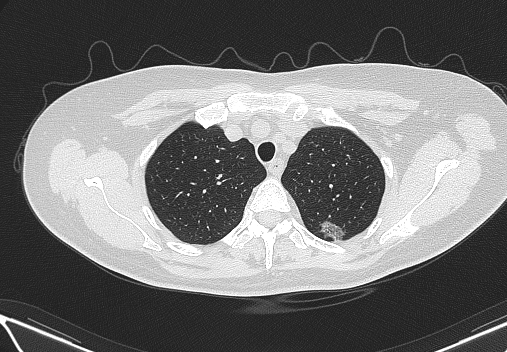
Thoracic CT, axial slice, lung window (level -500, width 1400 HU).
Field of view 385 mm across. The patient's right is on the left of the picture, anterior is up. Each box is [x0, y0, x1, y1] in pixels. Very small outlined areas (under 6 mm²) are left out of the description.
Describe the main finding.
There is a nodule within the upper left lung, posteriorly, measuring about 21 x 16 mm on this slice. Concerning for primary lung cancer.
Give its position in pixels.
Its bounding box is [320, 220, 346, 240].